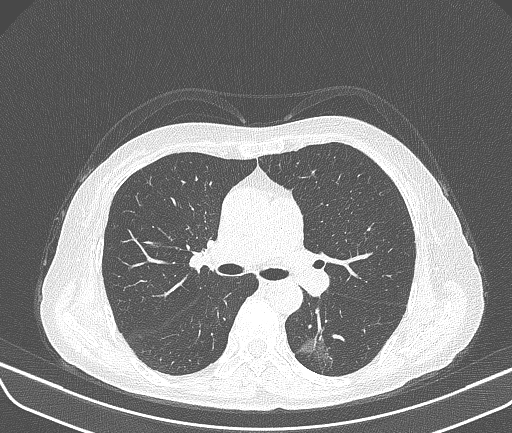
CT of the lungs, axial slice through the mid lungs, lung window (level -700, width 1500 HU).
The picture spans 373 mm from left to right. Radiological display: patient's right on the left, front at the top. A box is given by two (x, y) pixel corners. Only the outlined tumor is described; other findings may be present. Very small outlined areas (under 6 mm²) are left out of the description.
Description: This slice shows a nodule within the mid left lung, toward the back, about 2.4 x 1.5 cm. Location on the image: (301, 339)-(332, 359).
Conclusion: Primary lung cancer should be considered.